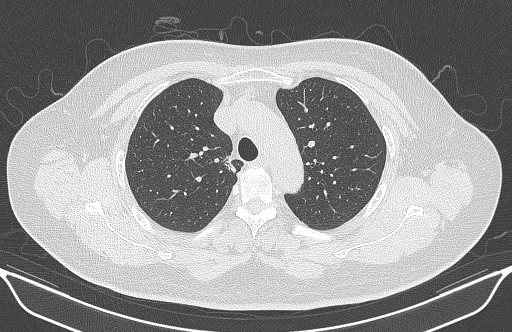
Chest CT, transverse slice through the upper lungs, lung window (level -600, width 1600 HU).
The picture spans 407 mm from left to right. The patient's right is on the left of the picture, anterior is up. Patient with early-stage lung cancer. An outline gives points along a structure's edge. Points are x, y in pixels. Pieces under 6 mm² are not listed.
On this image: A nodule is seen in the upper right lung; it measures about 16 x 12 mm here. Its outline runs through 229,153 233,155 234,158 233,164 237,167 236,171 232,170 228,171 227,167 222,164 224,156.
Summary: In keeping with the known early-stage lung cancer.